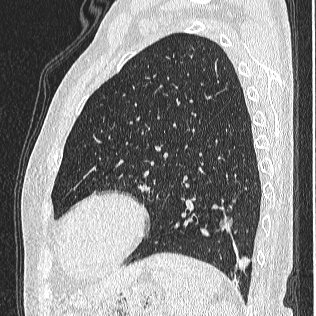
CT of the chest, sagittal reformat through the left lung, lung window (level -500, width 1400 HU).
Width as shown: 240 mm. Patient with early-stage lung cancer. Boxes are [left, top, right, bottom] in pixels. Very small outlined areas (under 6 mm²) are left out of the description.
Lesion within the lower left lung, with aerated lung around it, posteriorly, about 1.4 x 1.3 cm in this plane. This plane passes near the tumor's edge. Its bounding box is [221, 216, 235, 232].